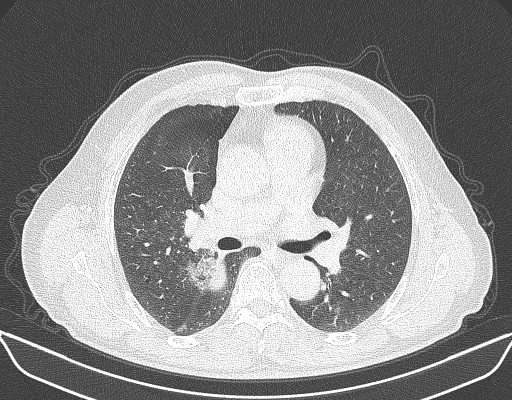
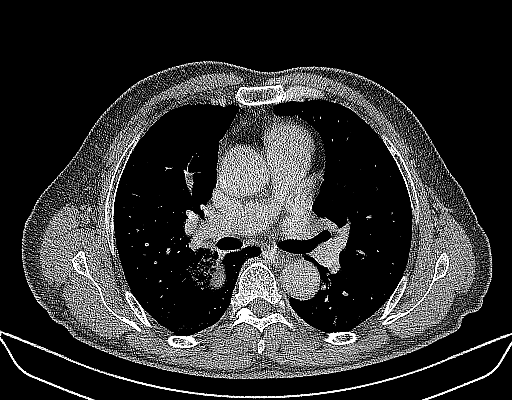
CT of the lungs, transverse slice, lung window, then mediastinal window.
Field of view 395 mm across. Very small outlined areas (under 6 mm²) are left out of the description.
{"findings": "This slice shows a mass within the mid right lung, posteriorly, about 34 x 30 mm.", "impression": "Primary lung cancer should be considered."}